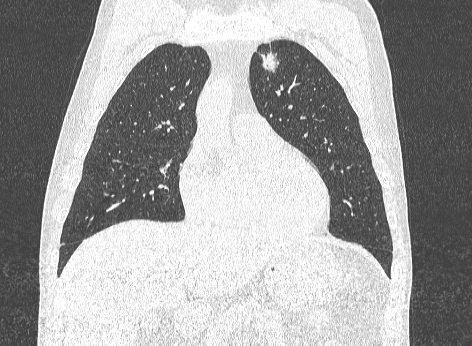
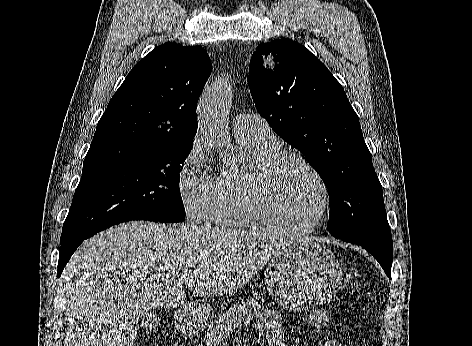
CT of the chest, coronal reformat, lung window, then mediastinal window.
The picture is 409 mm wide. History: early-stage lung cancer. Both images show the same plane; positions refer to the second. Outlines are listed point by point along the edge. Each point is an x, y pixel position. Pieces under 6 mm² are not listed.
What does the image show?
A nodule is seen in the upper left lung; it measures about 20 by 19 mm here. In keeping with the known early-stage lung cancer.
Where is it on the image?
Outline: 264,52 270,52 271,53 274,52 277,54 277,57 280,59 280,65 277,69 271,70 269,72 268,69 265,70 262,68 261,54.